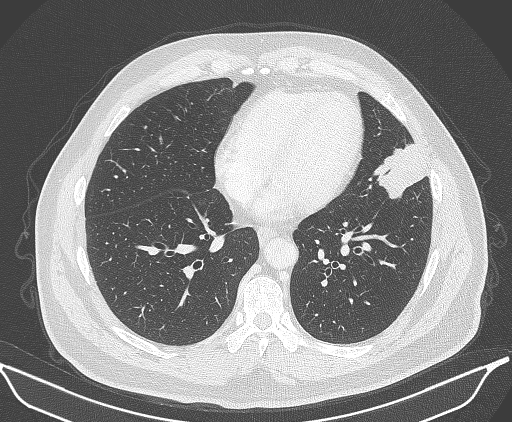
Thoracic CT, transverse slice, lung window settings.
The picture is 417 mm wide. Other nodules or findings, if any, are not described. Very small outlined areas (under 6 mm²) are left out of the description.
This slice shows a solid mass within the left lung, about 46 x 42 mm. Primary lung cancer should be considered.